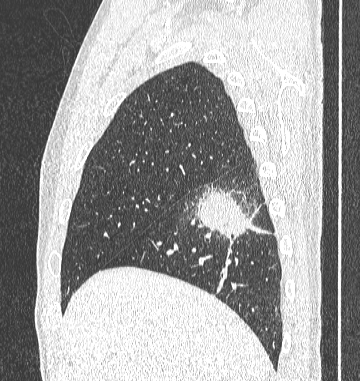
Chest CT, sagittal reconstruction of the right lung, lung window.
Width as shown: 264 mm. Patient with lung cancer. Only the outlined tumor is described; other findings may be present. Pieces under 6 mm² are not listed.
Description: There is a solid mass in the right lung, surrounded by aerated lung, measuring about 4.4 x 3.4 cm on this plane.
Summary: This is the known lung cancer.